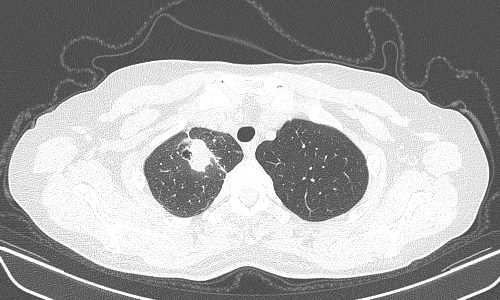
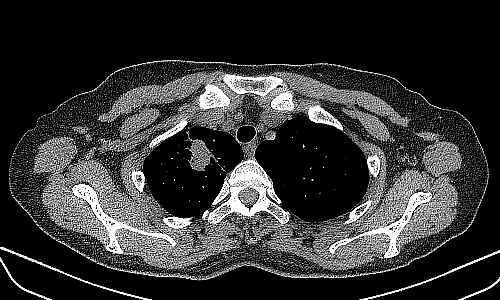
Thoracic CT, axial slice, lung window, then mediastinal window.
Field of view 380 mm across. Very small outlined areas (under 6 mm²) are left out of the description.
Lesion within the upper right lung, about 2.8 x 2.6 cm in this plane. Concerning for primary lung cancer.